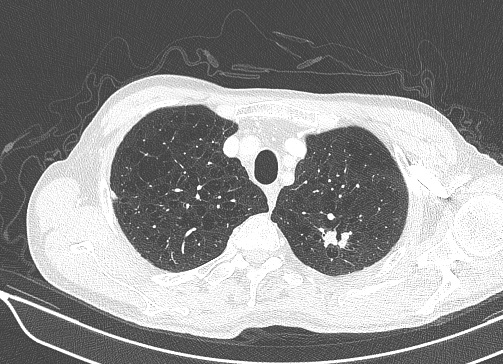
Chest CT, transverse slice, lung window settings.
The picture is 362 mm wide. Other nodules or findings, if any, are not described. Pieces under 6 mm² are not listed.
On this image: Solid nodule within the upper left lung, with aerated lung around it, toward the back, about 2.1 x 1.6 cm in this plane.
IMPRESSION: Concerning for primary lung cancer.